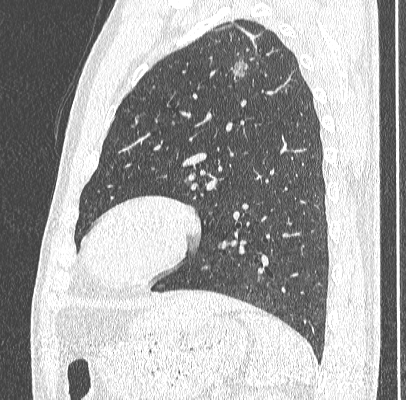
Thoracic CT, sagittal reconstruction of the left lung, lung window.
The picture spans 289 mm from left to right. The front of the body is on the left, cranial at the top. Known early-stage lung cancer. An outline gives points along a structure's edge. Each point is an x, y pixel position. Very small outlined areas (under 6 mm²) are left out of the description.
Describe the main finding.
Nodule within the upper left lung, with aerated lung around it, about 15 by 12 mm in this plane. This plane passes near the tumor's edge.
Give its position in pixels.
Outline: 235,60 244,60 247,65 247,69 244,72 243,78 235,78 234,76 233,67.